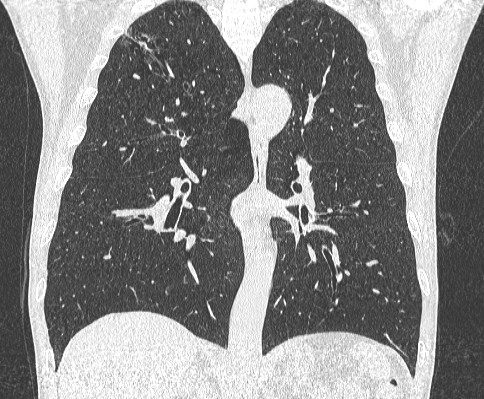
CT of the lungs, coronal reconstruction, lung window (level -600, width 1500 HU).
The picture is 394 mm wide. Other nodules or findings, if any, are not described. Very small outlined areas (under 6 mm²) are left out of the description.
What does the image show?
Mass within the upper right lung, with aerated lung around it, about 32 by 28 mm in this plane. Concerning for primary lung cancer.